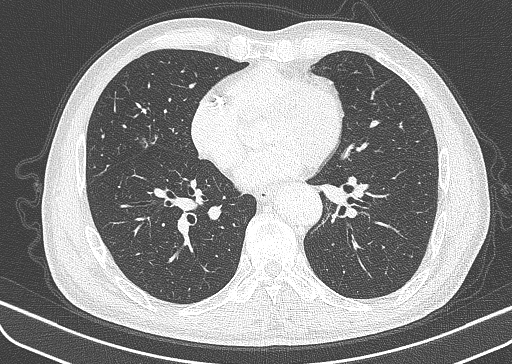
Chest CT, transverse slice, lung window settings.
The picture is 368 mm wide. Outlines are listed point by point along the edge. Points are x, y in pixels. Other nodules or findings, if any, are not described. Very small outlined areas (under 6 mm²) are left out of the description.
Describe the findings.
Nodule in the right lung, surrounded by aerated lung, about 15 by 10 mm in this plane. Primary lung cancer should be considered.
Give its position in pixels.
Outline: 155,133 158,134 159,136 158,139 155,140 148,149 145,149 142,144 142,137.